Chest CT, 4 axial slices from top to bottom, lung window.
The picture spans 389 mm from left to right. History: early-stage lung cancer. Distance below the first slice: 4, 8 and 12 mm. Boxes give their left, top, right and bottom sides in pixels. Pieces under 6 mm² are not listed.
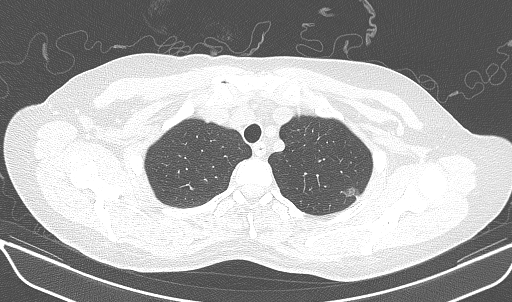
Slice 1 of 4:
This slice shows a nodule within the upper left lung, about 13 by 10 mm. Its bounding box is left=343, top=188, right=359, bottom=199.
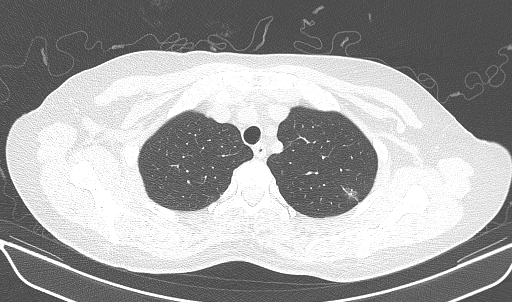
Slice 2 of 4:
There is a nodule in the upper left lung, surrounded by aerated lung, posteriorly, measuring about 13 by 11 mm on this slice. Its bounding box is left=343, top=188, right=359, bottom=200.
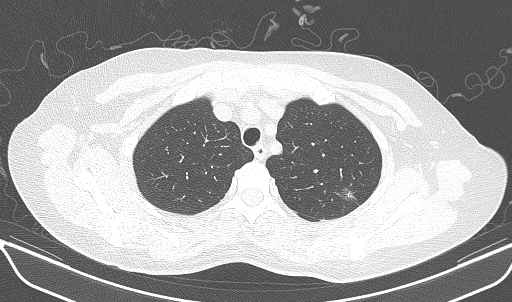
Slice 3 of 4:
The nodule measures about 14 x 13 mm here. Location on the image: left=339, top=187, right=356, bottom=202.
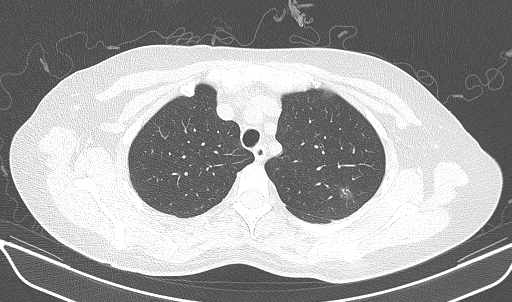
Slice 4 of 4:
It measures about 1.4 x 1.3 cm on this slice. It lies within left=338, top=186, right=354, bottom=202.
IMPRESSION: The nodule measures 1.4 x 1.3 cm at its widest and spans 21 mm craniocaudally. This is the known early-stage lung cancer.